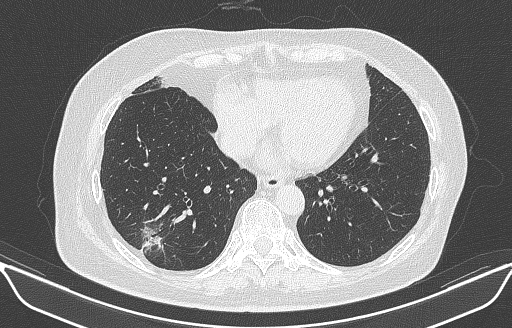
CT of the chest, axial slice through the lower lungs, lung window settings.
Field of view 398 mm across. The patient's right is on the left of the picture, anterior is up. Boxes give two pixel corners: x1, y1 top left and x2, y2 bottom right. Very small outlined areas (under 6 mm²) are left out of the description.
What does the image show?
This slice shows a nodule in the lower right lung, surrounded by aerated lung, toward the back, about 2.4 x 2.1 cm. Suspicious for primary lung cancer.
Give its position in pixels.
Position: x1=140 y1=226 x2=165 y2=248.